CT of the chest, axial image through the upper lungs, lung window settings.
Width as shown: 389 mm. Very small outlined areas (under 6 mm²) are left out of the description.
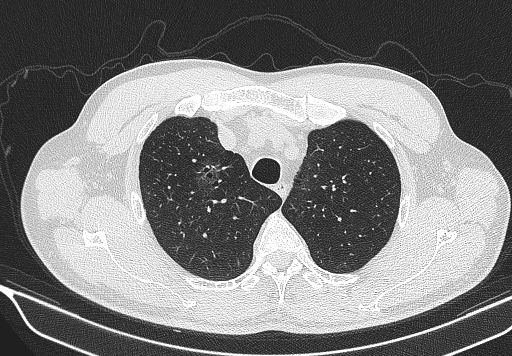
FINDINGS: Pure ground-glass nodule within the upper right lung, with aerated lung around it, about 1.8 x 1.6 cm in this plane.
Impression: Suspicious for primary lung cancer.